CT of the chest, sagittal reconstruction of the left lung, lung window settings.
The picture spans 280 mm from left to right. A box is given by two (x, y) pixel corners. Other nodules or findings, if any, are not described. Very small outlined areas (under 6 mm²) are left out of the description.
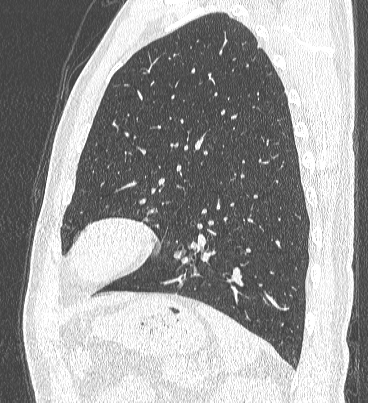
Description: A nodule is seen within the lower left lung, with aerated lung around it; it measures about 11 by 9 mm here. This plane passes near the tumor's edge. Position: (191, 267)-(203, 278).